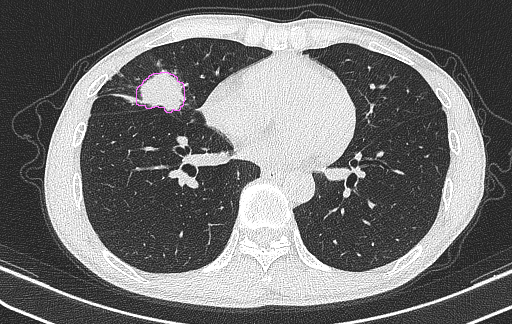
Thoracic CT, axial slice, lung window.
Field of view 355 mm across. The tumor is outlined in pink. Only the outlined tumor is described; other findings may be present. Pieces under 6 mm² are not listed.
There is a solid mass within the right lung, with aerated lung around it, toward the front, measuring about 35 x 30 mm on this slice. Primary lung cancer should be considered.